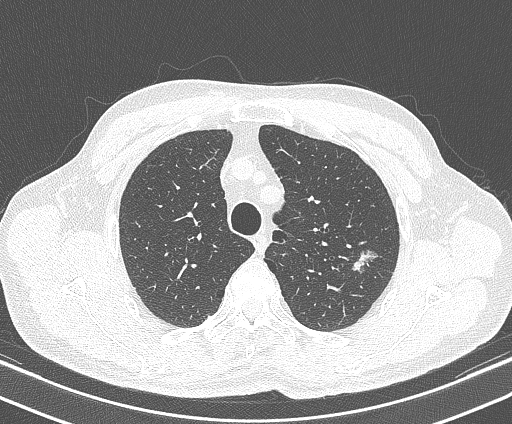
CT of the chest, axial slice, lung window settings.
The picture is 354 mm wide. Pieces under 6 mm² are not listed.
Nodule in the upper left lung, surrounded by aerated lung, about 21 by 13 mm in this plane. Primary lung cancer should be considered.